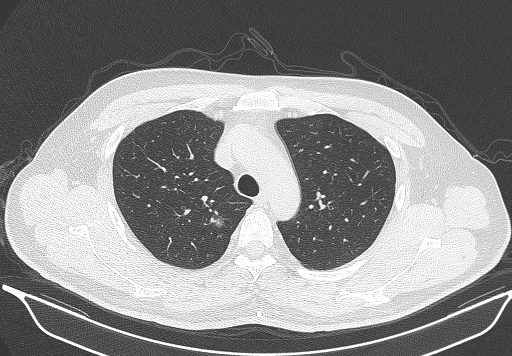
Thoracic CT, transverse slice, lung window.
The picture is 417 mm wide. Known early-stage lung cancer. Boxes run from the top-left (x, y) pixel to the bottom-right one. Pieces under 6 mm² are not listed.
This slice shows a nodule in the upper right lung, about 1.4 x 1.2 cm. Position: (210, 214) to (225, 228). In keeping with the known early-stage lung cancer.